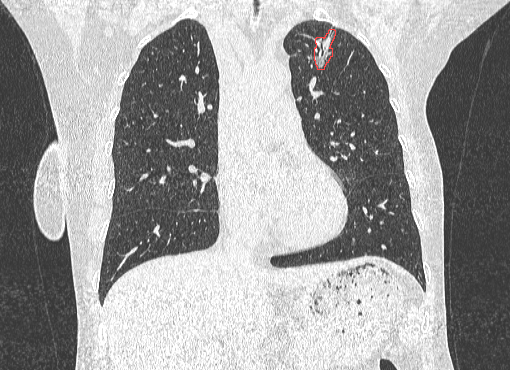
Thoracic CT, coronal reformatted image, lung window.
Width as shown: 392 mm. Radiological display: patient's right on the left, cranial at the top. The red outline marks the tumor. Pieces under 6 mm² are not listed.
This plane shows a nodule within the upper left lung, with aerated lung around it, about 32 x 16 mm. Concerning for primary lung cancer.